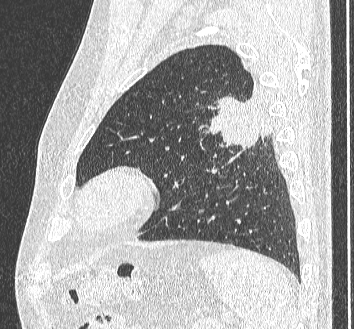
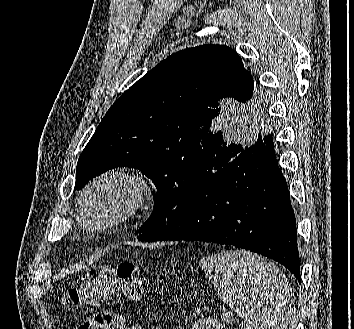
Thoracic CT, sagittal reformatted image of the left lung, shown in a lung window and a soft-tissue window.
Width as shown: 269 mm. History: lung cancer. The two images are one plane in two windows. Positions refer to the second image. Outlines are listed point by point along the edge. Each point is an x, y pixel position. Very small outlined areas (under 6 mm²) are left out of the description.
{"findings": "A mass is seen within the mid left lung, posteriorly; it measures about 49 x 44 mm here.", "appearance": "It has a median CT number of about 20 HU.", "position": "Its outline runs through (255, 97) (261, 100) (259, 105) (264, 115) (271, 118) (271, 136) (264, 137) (260, 133) (259, 140) (254, 144) (242, 144) (238, 149) (214, 136) (211, 118) (218, 114) (219, 101) (232, 99) (249, 105).", "impression": "In keeping with the known lung cancer."}